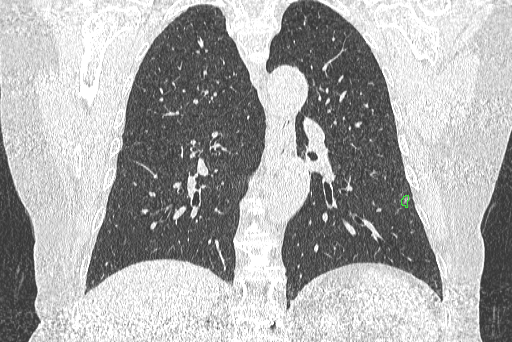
Thoracic CT, coronal reformatted image, lung window.
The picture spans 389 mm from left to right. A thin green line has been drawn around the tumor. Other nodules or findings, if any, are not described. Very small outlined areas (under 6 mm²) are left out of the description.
- Findings: A nodule is seen within the lower left lung, with aerated lung around it; it measures about 8 x 4 mm here. Only the margin of the tumor lies in this plane.